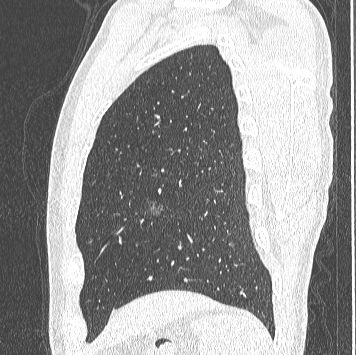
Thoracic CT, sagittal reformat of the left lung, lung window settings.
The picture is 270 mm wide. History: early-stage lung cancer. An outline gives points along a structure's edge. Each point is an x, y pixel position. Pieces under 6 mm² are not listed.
There is a nodule in the left lung, surrounded by aerated lung, measuring about 12 x 12 mm on this plane. Its edge follows 152,204 162,205 162,211 160,217 158,216 154,217 150,214 149,208. In keeping with the known early-stage lung cancer.